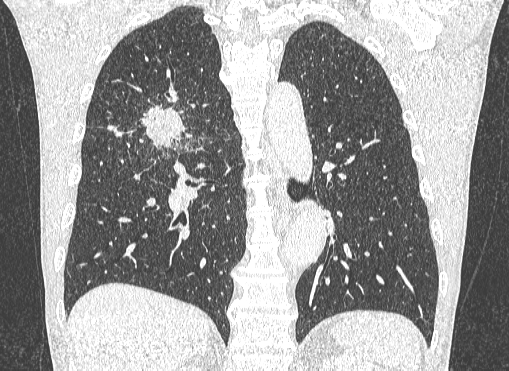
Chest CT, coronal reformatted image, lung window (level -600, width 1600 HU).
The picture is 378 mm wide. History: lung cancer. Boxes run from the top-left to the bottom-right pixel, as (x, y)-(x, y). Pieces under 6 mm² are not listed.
A mass is seen within the mid right lung, with aerated lung around it; it measures about 35 by 32 mm here. Its bounding box is (141, 108)-(184, 147). This is the known lung cancer.